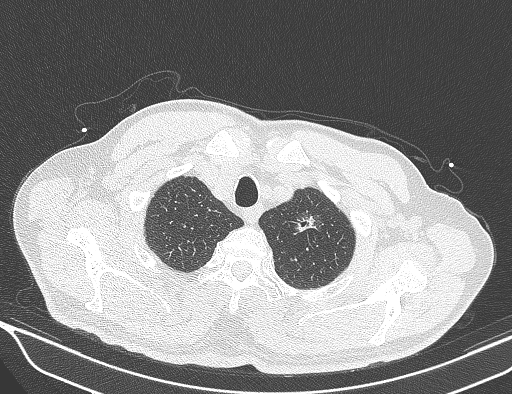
CT of the lungs, axial image at the level of the upper lung zones, lung window (level -600, width 1500 HU).
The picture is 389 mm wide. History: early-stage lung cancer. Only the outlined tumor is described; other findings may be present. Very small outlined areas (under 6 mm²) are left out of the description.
This slice shows a nodule in the upper left lung, surrounded by aerated lung, about 2.3 x 1.8 cm. In keeping with the known early-stage lung cancer.